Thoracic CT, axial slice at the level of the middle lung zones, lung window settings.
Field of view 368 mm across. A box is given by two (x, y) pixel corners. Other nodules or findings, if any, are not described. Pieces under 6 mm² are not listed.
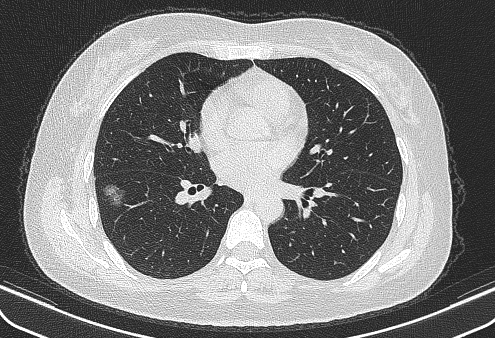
FINDINGS: This slice shows a nodule in the mid right lung, surrounded by aerated lung, about 19 x 14 mm. Its bounding box is (105, 185)-(127, 206).
Summary: Primary lung cancer should be considered.